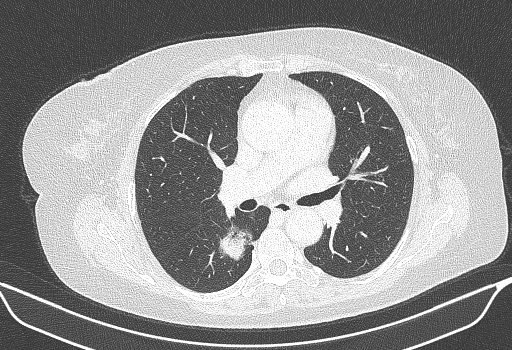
Thoracic CT, transverse slice, lung window (level -600, width 1500 HU).
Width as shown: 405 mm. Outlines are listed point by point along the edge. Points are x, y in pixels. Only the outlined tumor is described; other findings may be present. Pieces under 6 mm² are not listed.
Solid mass in the mid right lung, toward the back, about 3.2 x 2.7 cm in this plane. Its outline runs through (233, 227) (241, 231) (246, 230) (254, 236) (251, 241) (245, 243) (242, 251) (243, 254) (240, 259) (238, 260) (235, 260) (232, 257) (230, 259) (225, 257) (220, 253) (221, 251) (218, 250) (217, 248) (218, 238) (222, 238). Suspicious for primary lung cancer.